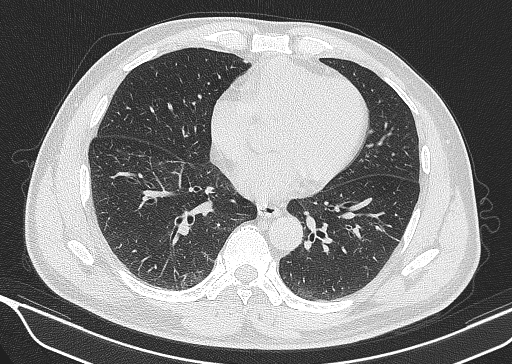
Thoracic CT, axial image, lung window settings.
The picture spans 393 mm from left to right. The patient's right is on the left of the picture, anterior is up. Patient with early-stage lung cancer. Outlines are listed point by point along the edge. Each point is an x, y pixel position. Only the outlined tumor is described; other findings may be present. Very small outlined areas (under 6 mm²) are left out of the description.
Description: A nodule is seen in the lower left lung, surrounded by aerated lung, posteriorly; it measures about 12 x 9 mm here. This slice lies near the lower end of the tumor. Outline: 381,220 385,221 387,223 387,226 381,231 378,229 375,230 373,227.